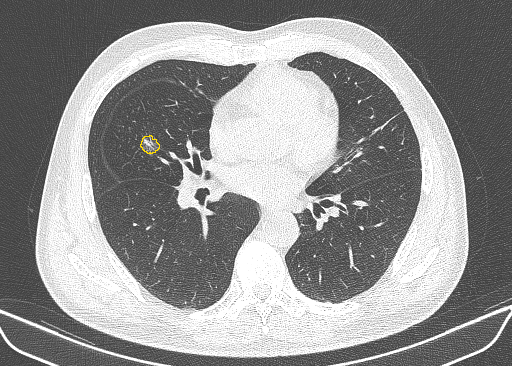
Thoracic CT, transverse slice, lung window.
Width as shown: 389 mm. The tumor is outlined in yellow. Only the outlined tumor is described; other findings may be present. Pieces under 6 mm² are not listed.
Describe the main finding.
Nodule within the right lung, with aerated lung around it, about 1.4 x 1.3 cm in this plane. Concerning for primary lung cancer.